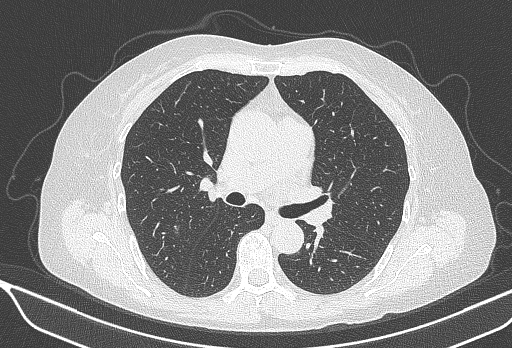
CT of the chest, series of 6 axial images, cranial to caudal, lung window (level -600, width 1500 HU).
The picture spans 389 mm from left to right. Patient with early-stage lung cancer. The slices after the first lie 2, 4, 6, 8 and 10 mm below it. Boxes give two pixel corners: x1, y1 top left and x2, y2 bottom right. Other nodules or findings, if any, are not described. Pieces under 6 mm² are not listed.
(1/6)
Nodule in the mid right lung, surrounded by aerated lung, posteriorly, about 9 by 8 mm in this plane. It lies within x1=173 y1=225 x2=183 y2=234.
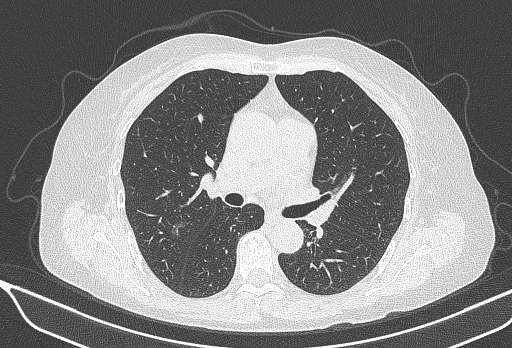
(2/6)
It measures about 14 x 11 mm on this slice. It lies within x1=172 y1=221 x2=185 y2=238.
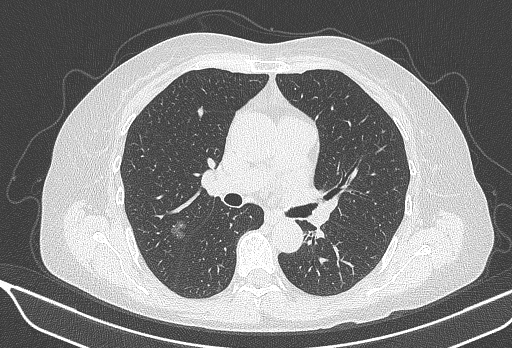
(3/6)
At this level it is about 16 by 13 mm. It lies within x1=171 y1=220 x2=186 y2=239.
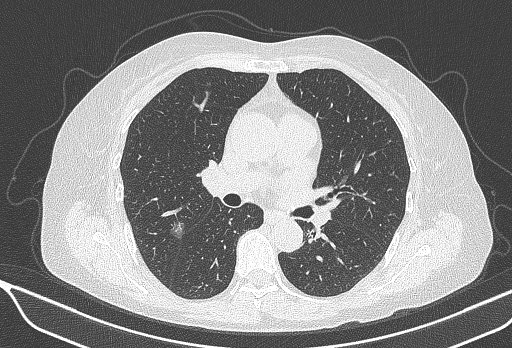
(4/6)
It measures about 15 by 12 mm on this slice. Location on the image: x1=170 y1=221 x2=185 y2=239.
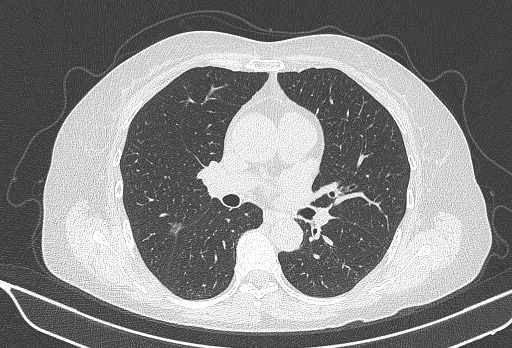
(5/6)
The ground-glass nodule measures about 14 by 12 mm here. Location on the image: x1=170 y1=221 x2=184 y2=238.
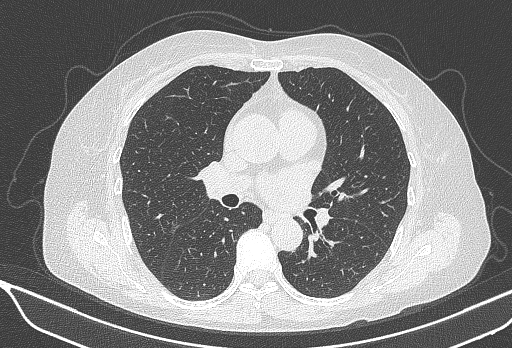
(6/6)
It measures about 10 by 8 mm on this slice. Position: x1=171 y1=222 x2=180 y2=233.
IMPRESSION: The ground-glass nodule measures 16 by 13 mm at its widest and spans 14 mm craniocaudally. This is the known early-stage lung cancer.